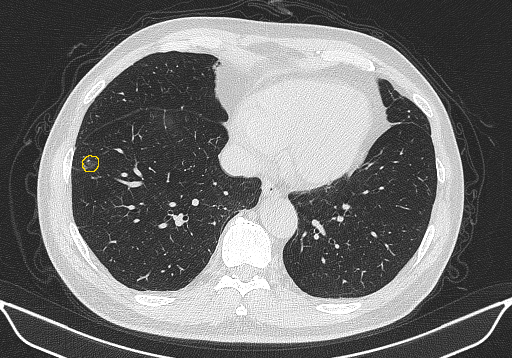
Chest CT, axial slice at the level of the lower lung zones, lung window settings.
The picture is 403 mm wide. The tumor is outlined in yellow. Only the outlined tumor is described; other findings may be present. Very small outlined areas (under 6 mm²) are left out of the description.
On this image: Nodule within the lower right lung, with aerated lung around it, about 13 by 12 mm in this plane.
Impression: Suspicious for primary lung cancer.